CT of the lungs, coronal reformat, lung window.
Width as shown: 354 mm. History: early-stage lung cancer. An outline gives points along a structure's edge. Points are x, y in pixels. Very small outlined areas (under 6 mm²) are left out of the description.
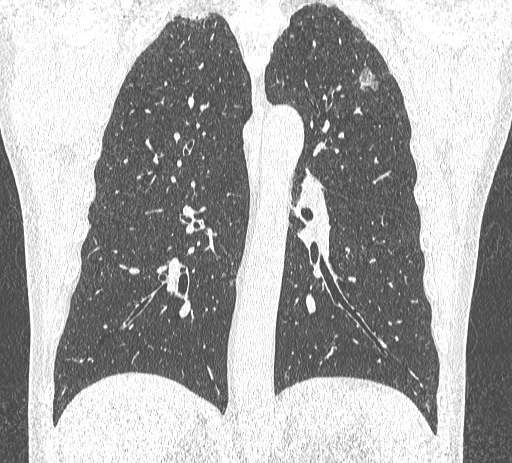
On this image: Nodule in the upper left lung, surrounded by aerated lung, about 2.1 x 1.6 cm in this plane. Its outline runs through 366,67 373,69 377,86 373,90 369,90 367,93 364,90 356,92 356,88 359,86 359,77 362,69.
Summary: This is the known early-stage lung cancer.